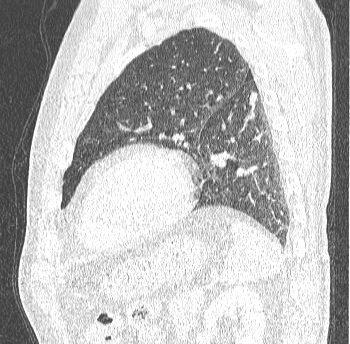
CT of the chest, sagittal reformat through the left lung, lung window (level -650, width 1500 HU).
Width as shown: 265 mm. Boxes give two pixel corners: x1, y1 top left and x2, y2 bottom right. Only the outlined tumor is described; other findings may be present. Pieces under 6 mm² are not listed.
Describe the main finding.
There is a lesion within the mid left lung, toward the back, measuring about 13 by 10 mm on this plane. Only the margin of the tumor lies in this plane.
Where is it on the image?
Position: x1=248 y1=91 x2=259 y2=105.